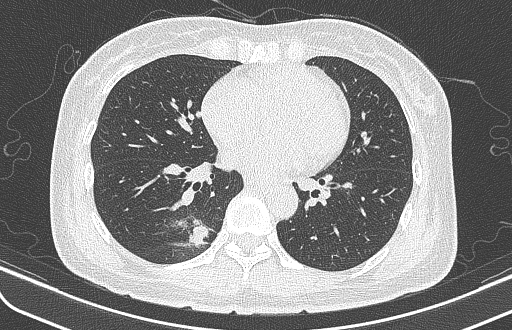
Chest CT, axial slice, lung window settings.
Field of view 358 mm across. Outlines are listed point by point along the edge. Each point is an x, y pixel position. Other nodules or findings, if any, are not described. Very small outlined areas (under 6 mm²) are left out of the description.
This slice shows a nodule in the right lung, toward the back, about 23 x 18 mm. Its edge follows 196,217 202,219 207,226 207,233 204,240 202,241 188,240 188,230 179,226 178,224 181,220 191,223 193,219. Concerning for primary lung cancer.